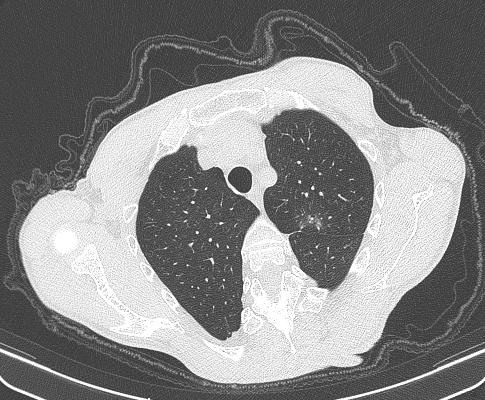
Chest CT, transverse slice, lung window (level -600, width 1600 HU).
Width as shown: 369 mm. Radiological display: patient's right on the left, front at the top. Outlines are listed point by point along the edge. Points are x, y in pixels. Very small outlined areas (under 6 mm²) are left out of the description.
FINDINGS: A nodule is seen in the upper left lung, surrounded by aerated lung; it measures about 1.6 x 1.2 cm here. Its edge follows 314,212 323,221 321,224 323,228 321,230 317,226 313,224 309,225 307,223 309,220 307,217.
Impression: Suspicious for primary lung cancer.